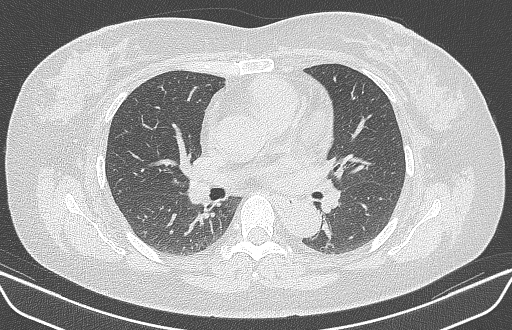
Chest CT, axial image through the mid lungs, lung window settings.
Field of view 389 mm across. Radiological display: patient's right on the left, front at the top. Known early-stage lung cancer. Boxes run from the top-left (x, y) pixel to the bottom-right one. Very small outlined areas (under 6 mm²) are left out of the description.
There is a nodule within the mid right lung, posteriorly, measuring about 12 x 7 mm on this slice. Location on the image: (185, 217) to (199, 227). In keeping with the known early-stage lung cancer.